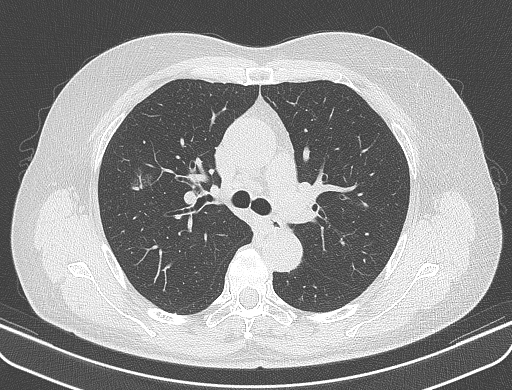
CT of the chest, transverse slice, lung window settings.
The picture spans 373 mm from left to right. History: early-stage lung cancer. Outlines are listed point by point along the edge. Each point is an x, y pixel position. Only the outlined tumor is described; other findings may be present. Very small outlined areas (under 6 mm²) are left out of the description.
Pure ground-glass nodule within the right lung, with aerated lung around it, about 18 by 16 mm in this plane. Its edge follows (138, 168) (144, 170) (142, 173) (143, 177) (149, 173) (152, 175) (149, 183) (150, 185) (148, 187) (145, 185) (141, 191) (135, 188) (133, 189) (131, 187) (131, 183) (134, 181) (133, 174). In keeping with the known early-stage lung cancer.